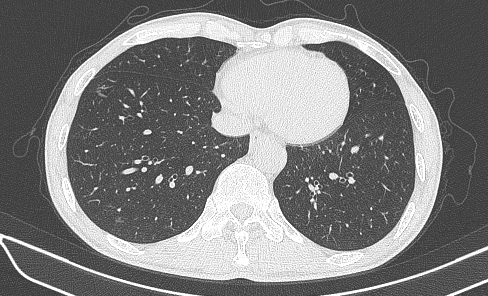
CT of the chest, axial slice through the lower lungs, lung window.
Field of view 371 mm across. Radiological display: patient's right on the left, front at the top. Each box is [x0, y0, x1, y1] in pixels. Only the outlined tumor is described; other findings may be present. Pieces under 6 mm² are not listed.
On this image: A nodule is seen in the lower right lung, surrounded by aerated lung, anteriorly; it measures about 1.3 x 1.1 cm here. It lies within [96, 85, 110, 97].
Summary: Suspicious for primary lung cancer.